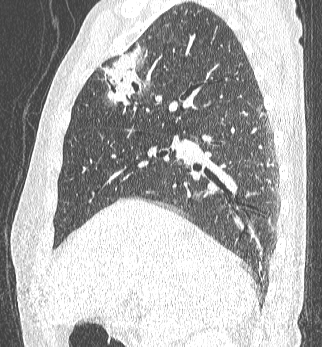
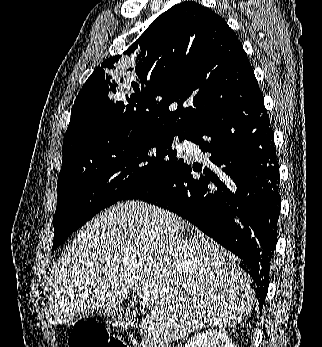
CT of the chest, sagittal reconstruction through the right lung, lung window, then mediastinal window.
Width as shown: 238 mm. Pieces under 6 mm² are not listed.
Description: There is a mass within the upper right lung, anteriorly, measuring about 39 x 36 mm on this plane.
Impression: Suspicious for primary lung cancer.